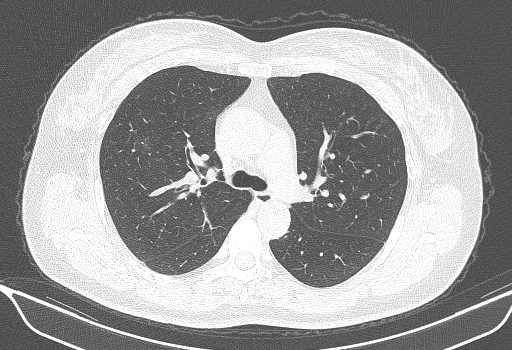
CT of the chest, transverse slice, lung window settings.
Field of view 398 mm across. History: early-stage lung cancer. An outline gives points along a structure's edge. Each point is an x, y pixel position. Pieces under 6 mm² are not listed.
A nodule is seen within the right lung, with aerated lung around it; it measures about 16 x 10 mm here. Its outline runs through 138,140 142,143 144,142 148,147 147,149 149,153 147,155 138,152 138,148 140,147 137,144 134,148 131,146 133,142 135,143. In keeping with the known early-stage lung cancer.